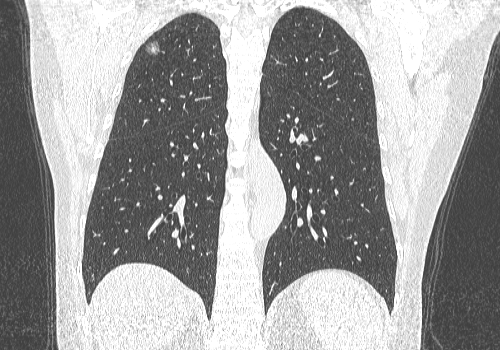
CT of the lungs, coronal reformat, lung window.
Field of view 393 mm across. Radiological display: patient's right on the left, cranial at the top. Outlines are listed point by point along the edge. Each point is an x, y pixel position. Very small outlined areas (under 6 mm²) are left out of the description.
A nodule is seen within the upper right lung, with aerated lung around it; it measures about 18 by 15 mm here. Outline: 152,39 159,39 159,52 157,56 145,55 145,43 150,43 152,41. Primary lung cancer should be considered.